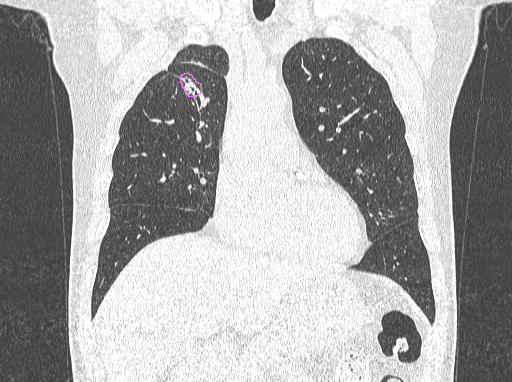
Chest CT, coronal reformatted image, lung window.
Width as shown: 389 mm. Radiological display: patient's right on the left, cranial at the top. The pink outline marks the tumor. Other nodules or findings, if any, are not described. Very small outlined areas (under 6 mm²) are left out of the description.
FINDINGS: A lesion is seen in the upper right lung, surrounded by aerated lung; it measures about 1.9 x 1.2 cm here. Only the margin of the tumor lies in this plane.